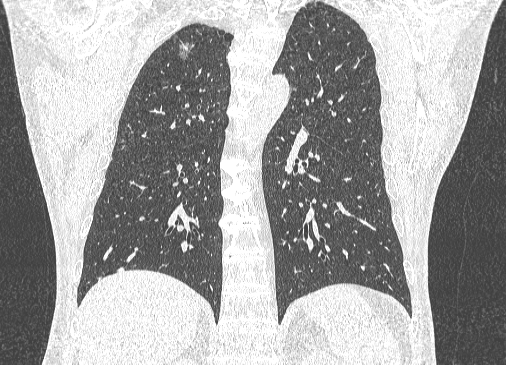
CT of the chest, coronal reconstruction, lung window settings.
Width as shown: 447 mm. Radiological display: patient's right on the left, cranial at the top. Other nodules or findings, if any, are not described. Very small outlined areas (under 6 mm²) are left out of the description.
This plane shows a nodule in the upper right lung, surrounded by aerated lung, about 19 x 14 mm. Concerning for primary lung cancer.